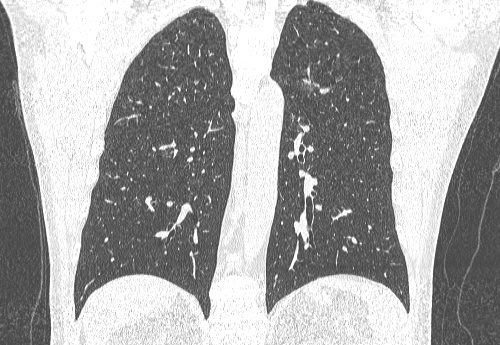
CT of the chest, coronal reformatted image, lung window settings.
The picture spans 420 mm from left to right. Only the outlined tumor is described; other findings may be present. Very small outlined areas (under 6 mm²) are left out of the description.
{"findings": "Nodule in the upper left lung, surrounded by aerated lung, about 18 x 15 mm in this plane.", "impression": "Primary lung cancer should be considered."}